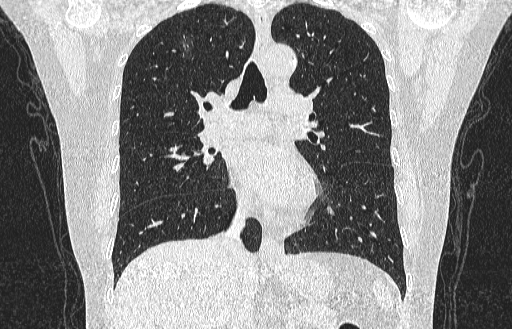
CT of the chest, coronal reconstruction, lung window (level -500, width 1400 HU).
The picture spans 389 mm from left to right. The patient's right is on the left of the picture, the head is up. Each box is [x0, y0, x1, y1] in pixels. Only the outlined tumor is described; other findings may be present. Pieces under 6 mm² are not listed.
{"findings": "This plane shows a nodule within the upper right lung, with aerated lung around it, about 1.5 x 1.2 cm.", "position": "Its bounding box is [178, 38, 191, 57].", "impression": "Suspicious for primary lung cancer."}